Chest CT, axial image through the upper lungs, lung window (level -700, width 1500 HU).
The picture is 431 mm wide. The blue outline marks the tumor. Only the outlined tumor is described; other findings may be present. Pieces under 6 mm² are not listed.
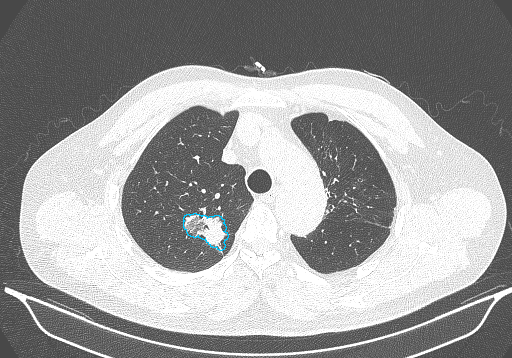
Findings: A mass is seen in the upper right lung, toward the back; it measures about 43 x 29 mm here.
Summary: Concerning for primary lung cancer.